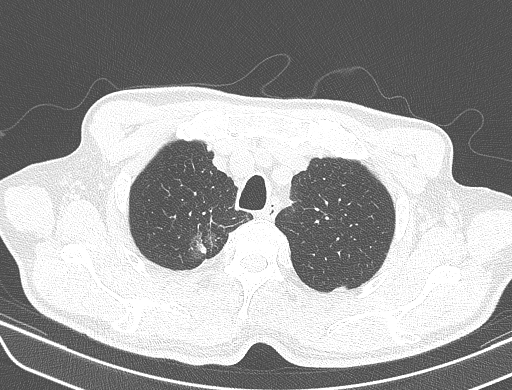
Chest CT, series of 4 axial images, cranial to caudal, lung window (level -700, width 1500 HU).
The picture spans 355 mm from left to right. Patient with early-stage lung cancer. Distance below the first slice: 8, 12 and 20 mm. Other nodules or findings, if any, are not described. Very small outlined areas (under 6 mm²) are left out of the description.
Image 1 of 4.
A lesion is seen within the upper right lung; it measures about 2.4 x 1.7 cm here.
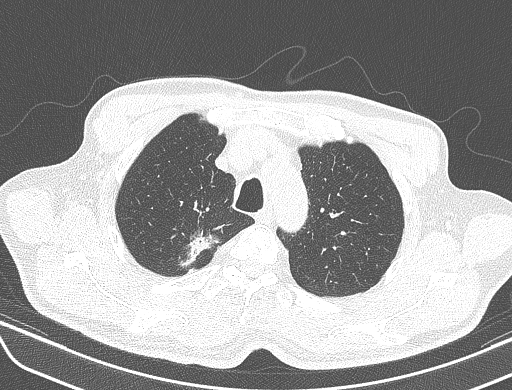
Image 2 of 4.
Mass in the upper right lung, toward the back, about 3.4 x 2.0 cm in this plane.
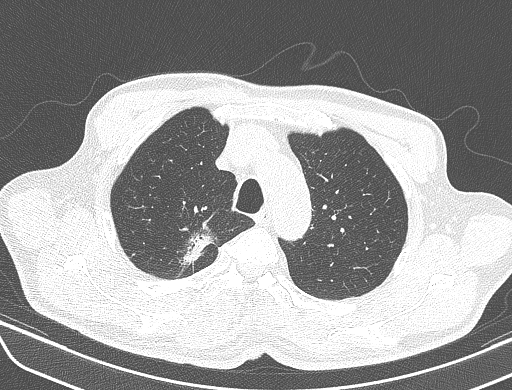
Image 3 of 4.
The mass measures about 38 by 22 mm here.
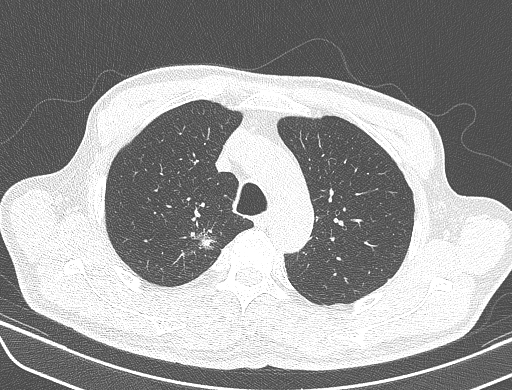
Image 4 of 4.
There is a lesion within the upper right lung, measuring about 18 x 16 mm on this slice.
Summary: Mass measuring 3.8 x 2.2 cm on its widest slice and 27 mm from top to bottom, volume about 8.4 mL. This is the known early-stage lung cancer.